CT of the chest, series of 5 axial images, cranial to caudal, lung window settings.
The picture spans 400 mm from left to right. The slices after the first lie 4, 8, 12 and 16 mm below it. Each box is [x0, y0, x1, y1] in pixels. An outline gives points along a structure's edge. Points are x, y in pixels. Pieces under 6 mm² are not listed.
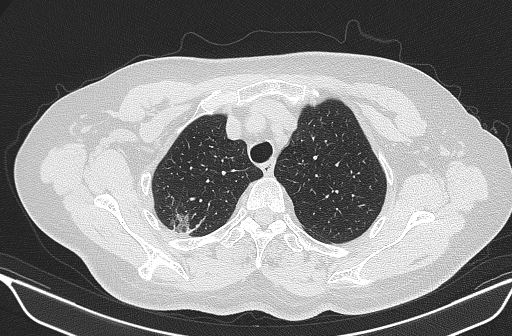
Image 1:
A lesion is seen within the upper right lung, posteriorly; it measures about 2.2 x 1.7 cm here.
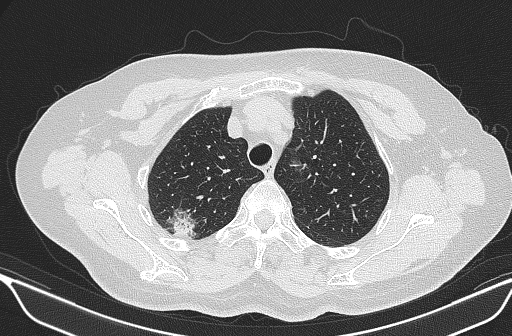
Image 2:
At this level it is about 30 x 23 mm.
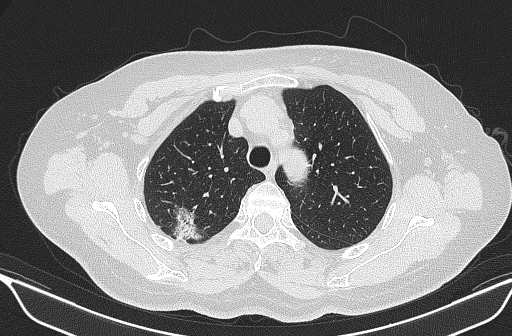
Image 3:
At this level it is about 3.4 x 2.5 cm.
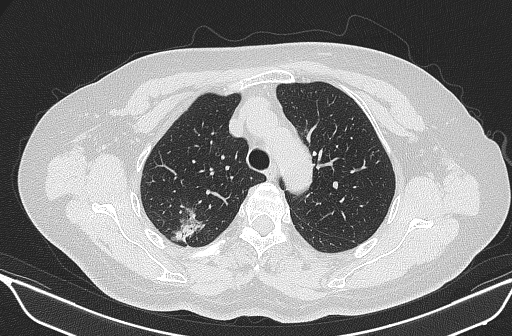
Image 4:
This slice shows a mass in the upper right lung, surrounded by aerated lung, posteriorly, about 32 by 27 mm.
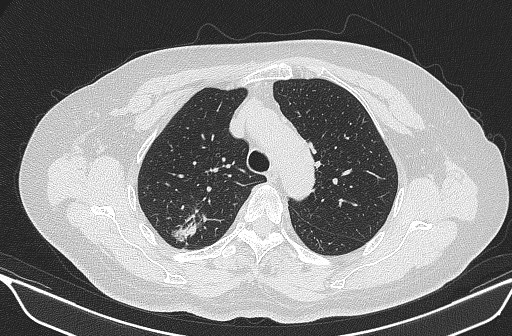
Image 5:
Two separate areas of tumor are outlined on this slice. The tumor lies in the upper right lung, surrounded by aerated lung, toward the back. Part 1 measures about 26 x 15 mm. Part 2 measures about 4 by 3 mm. Part 1. Outline: 192,214 196,216 195,221 197,223 196,226 197,231 188,241 175,240 172,236 173,233 176,230 180,230 181,228 182,229 189,226 192,221 190,219 190,216. Part 2. Its bounding box is [180, 204, 182, 207].
Impression: The mass measures 34 by 25 mm at its widest and spans 25 mm craniocaudally. Concerning for primary lung cancer.